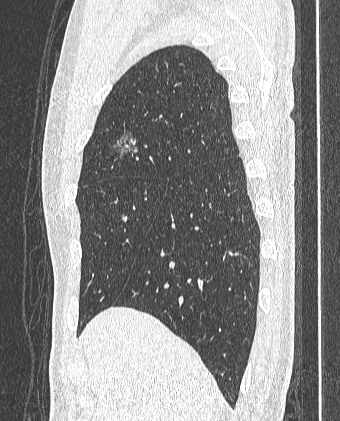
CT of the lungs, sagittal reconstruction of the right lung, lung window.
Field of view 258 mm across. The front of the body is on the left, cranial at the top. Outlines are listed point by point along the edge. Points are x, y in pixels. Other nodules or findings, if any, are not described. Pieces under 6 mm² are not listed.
There is a nodule in the mid right lung, surrounded by aerated lung, toward the front, measuring about 2.3 x 1.8 cm on this plane. Outline: 122,133 132,134 132,137 134,138 138,146 137,152 133,154 129,154 127,150 126,153 124,154 120,150 114,150 110,146 110,141 112,141 113,138 120,137. Concerning for primary lung cancer.